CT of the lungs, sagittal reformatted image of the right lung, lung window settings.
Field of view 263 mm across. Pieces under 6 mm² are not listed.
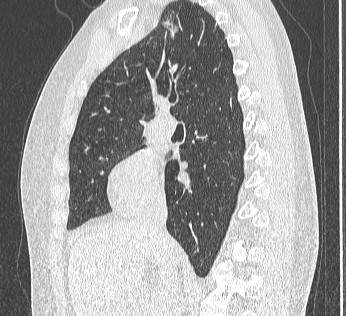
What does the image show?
A nodule is seen within the upper right lung, with aerated lung around it; it measures about 17 x 13 mm here. Suspicious for primary lung cancer.